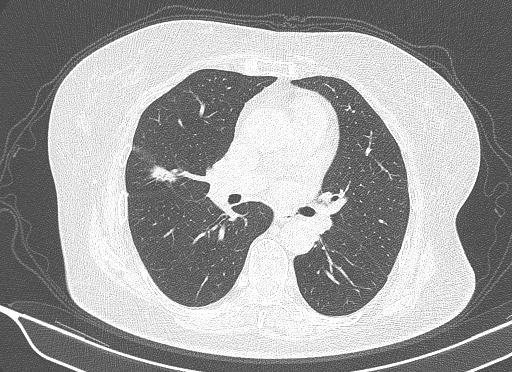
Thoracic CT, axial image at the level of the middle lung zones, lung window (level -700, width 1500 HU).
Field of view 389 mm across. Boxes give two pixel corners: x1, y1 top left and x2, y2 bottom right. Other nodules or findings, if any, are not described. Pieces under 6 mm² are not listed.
Findings: There is a solid nodule within the mid right lung, with aerated lung around it, measuring about 24 x 15 mm on this slice. Location on the image: x1=149 y1=165 x2=179 y2=186.
IMPRESSION: Primary lung cancer should be considered.